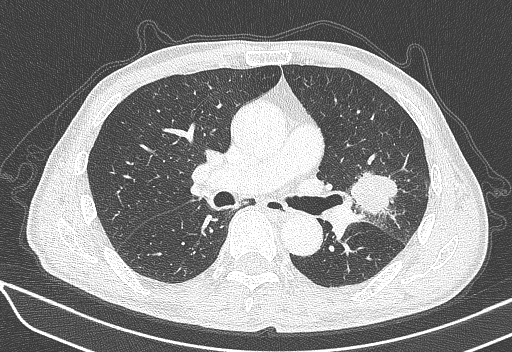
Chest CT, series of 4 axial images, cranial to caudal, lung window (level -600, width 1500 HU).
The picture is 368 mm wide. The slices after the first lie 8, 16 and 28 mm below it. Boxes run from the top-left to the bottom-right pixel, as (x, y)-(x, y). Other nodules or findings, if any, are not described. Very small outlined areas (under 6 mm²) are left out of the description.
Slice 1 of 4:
There is a solid mass in the mid left lung, surrounded by aerated lung, measuring about 36 by 32 mm on this slice.
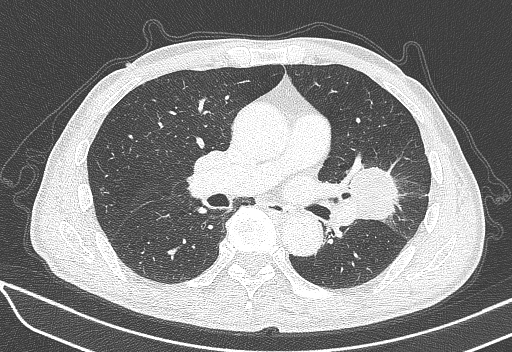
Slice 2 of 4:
This slice shows a solid mass in the mid left lung, about 43 by 40 mm.
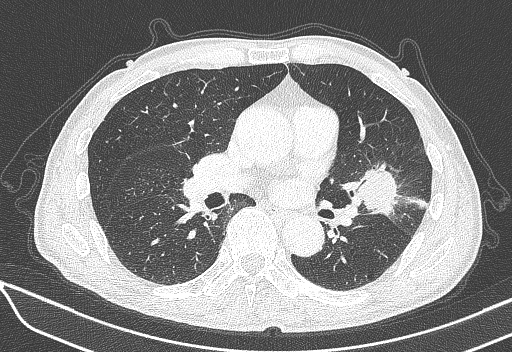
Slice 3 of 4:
At this level it is about 39 x 34 mm.
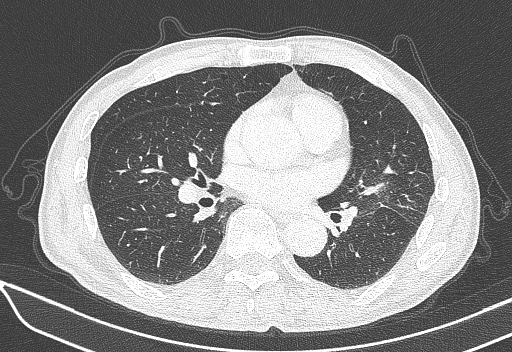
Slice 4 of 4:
Lesion within the mid left lung, with aerated lung around it, about 12 by 8 mm in this plane. The tumor is larger on the slices above. Position: (371, 180)-(383, 194).
IMPRESSION: The solid mass measures 43 by 40 mm at its widest and spans 38 mm craniocaudally. Suspicious for primary lung cancer.